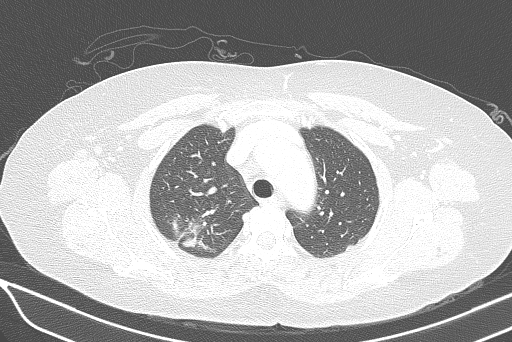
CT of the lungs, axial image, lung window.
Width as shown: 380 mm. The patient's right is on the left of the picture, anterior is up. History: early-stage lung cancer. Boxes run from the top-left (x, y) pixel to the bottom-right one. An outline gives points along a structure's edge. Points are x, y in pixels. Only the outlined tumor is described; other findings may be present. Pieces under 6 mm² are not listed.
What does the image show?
Two separate areas of tumor are outlined on this slice. The tumor lies in the upper right lung, posteriorly. Part 1 measures about 13 by 11 mm. Part 2 measures about 9 by 5 mm. This slice lies near the upper end of the tumor.
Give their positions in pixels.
Part 1. Outline: 198,220 201,222 199,225 200,226 199,228 196,229 199,233 197,235 192,233 190,234 188,232 190,228 187,227 187,225 195,223. Part 2. Its bounding box is (185, 235) to (196, 241).